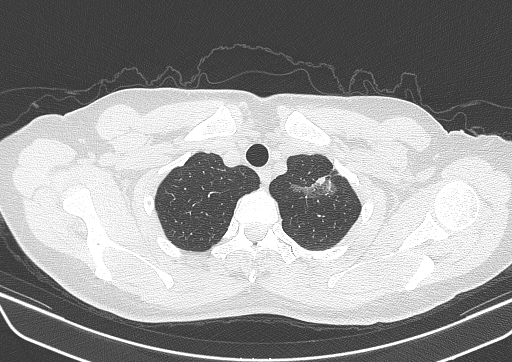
Chest CT, axial slice through the upper lungs, lung window settings.
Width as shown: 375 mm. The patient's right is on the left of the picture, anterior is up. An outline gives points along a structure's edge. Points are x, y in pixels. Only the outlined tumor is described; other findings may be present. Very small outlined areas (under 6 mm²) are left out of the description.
- Findings: There is a mass in the upper left lung, measuring about 32 by 16 mm on this slice.
- Position: Its edge follows (321, 177) (324, 178) (325, 184) (329, 182) (334, 188) (331, 194) (323, 193) (320, 195) (314, 194) (312, 196) (309, 196) (306, 192) (296, 192) (292, 188) (294, 184) (297, 184) (299, 186) (311, 186) (315, 184).
- Impression: Primary lung cancer should be considered.